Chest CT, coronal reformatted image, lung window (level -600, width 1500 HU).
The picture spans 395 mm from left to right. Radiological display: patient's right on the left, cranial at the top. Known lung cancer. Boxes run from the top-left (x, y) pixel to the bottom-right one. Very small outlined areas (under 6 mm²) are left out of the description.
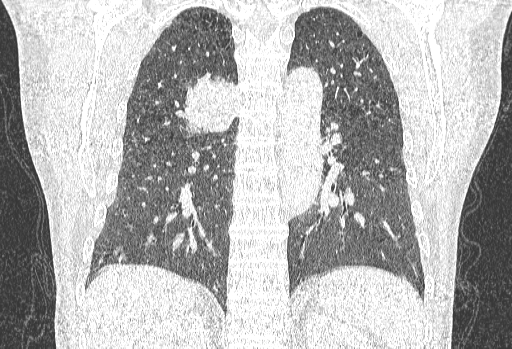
A solid mass is seen in the right lung; it measures about 51 x 47 mm here. It lies within (182, 75) to (239, 135). In keeping with the known lung cancer.